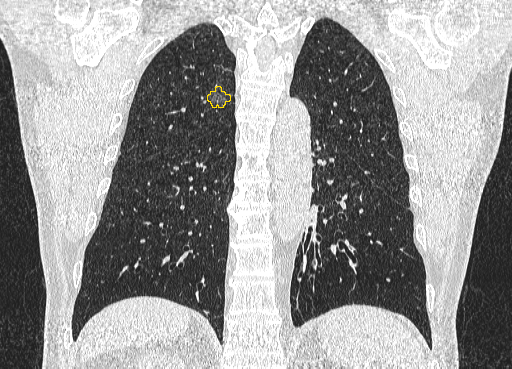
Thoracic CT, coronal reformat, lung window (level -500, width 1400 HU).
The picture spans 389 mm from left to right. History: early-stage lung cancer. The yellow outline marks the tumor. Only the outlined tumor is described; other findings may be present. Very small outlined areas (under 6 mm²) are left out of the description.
- Findings: This plane shows a nodule within the upper right lung, about 1.7 x 1.6 cm. Only the margin of the tumor lies in this plane.